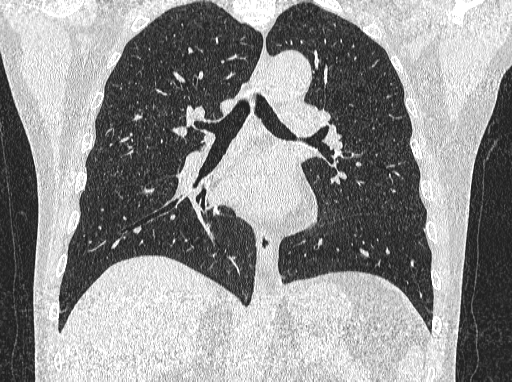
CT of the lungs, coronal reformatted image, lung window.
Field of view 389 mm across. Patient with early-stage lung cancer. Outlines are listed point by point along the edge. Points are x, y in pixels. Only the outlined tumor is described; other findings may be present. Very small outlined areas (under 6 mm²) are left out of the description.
Findings: There is a nodule within the mid right lung, with aerated lung around it, measuring about 12 by 10 mm on this plane. Its outline runs through 150,183 152,183 155,188 155,191 152,193 152,195 149,195 146,192 141,191 142,186 148,187.
Summary: In keeping with the known early-stage lung cancer.